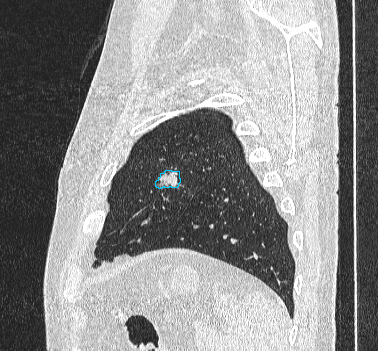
Chest CT, sagittal reformat of the left lung, lung window.
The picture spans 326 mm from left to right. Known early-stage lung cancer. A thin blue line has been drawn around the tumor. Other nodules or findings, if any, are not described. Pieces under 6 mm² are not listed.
FINDINGS: There is a solid nodule within the left lung, with aerated lung around it, measuring about 2.3 x 1.6 cm on this plane.
Conclusion: In keeping with the known early-stage lung cancer.